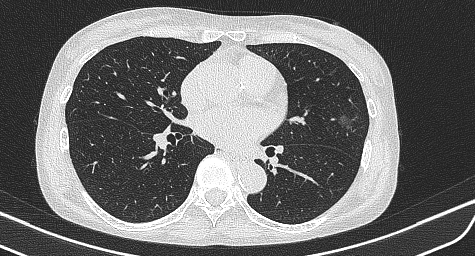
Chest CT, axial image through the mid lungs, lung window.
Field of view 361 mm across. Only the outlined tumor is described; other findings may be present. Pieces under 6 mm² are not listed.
Nodule within the mid left lung, with aerated lung around it, about 17 by 15 mm in this plane. Suspicious for primary lung cancer.